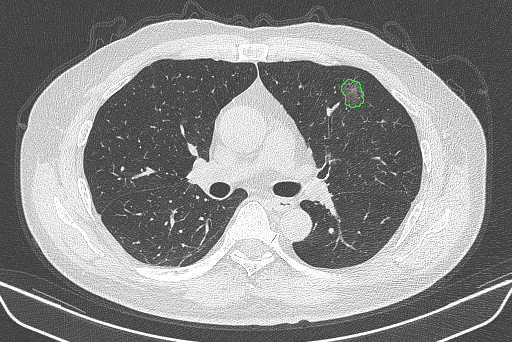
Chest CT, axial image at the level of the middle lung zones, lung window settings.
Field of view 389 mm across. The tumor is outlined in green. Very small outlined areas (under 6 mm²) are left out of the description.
Pure ground-glass nodule in the mid left lung, surrounded by aerated lung, toward the front, about 21 x 15 mm in this plane. Primary lung cancer should be considered.